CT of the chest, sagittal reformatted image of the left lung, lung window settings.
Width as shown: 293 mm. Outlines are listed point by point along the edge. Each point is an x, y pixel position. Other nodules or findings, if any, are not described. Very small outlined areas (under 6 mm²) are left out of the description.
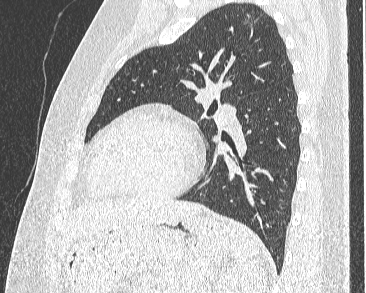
- Findings: Nodule in the upper left lung, surrounded by aerated lung, about 1.5 x 1.3 cm in this plane.
- Position: Its edge follows (246, 11) (254, 12) (254, 15) (257, 16) (257, 20) (254, 20) (253, 23) (251, 24) (243, 26) (242, 14) (244, 14).
- Impression: Suspicious for primary lung cancer.